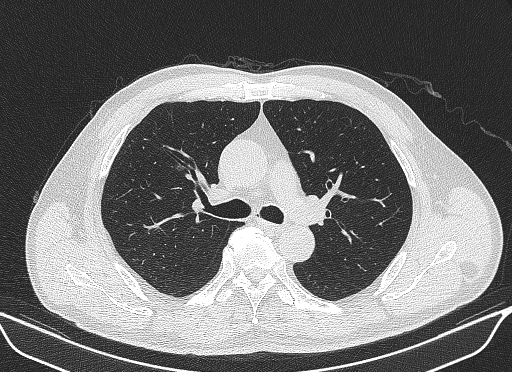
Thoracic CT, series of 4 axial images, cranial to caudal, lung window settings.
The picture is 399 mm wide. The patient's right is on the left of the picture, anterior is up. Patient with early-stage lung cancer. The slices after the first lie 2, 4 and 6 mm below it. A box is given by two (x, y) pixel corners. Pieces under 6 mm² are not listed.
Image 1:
A pure ground-glass nodule is seen within the right lung, with aerated lung around it; it measures about 15 x 11 mm here. Its bounding box is (174, 159)-(192, 172).
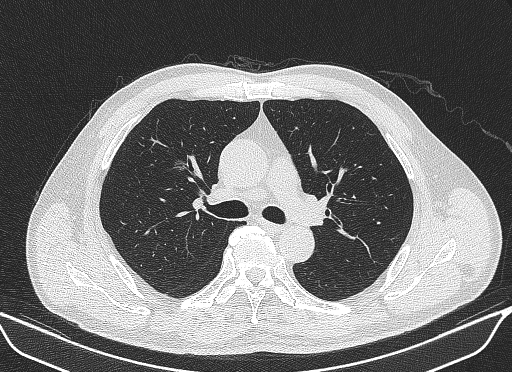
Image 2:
This slice shows a pure ground-glass nodule in the right lung, about 16 x 12 mm. Location on the image: (173, 159)-(193, 172).
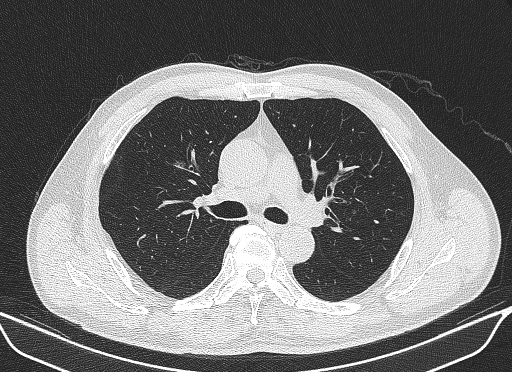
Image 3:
There is a ground-glass nodule within the right lung, with aerated lung around it, measuring about 16 x 10 mm on this slice. Its bounding box is (175, 159)-(193, 171).
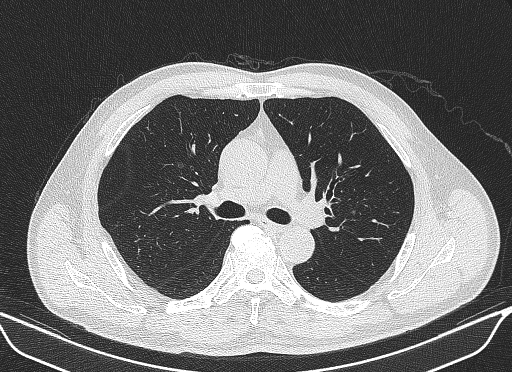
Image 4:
It measures about 6 by 6 mm on this slice. This slice lies near the lower end of the tumor. Its bounding box is (177, 163)-(183, 169).
Summary: The pure ground-glass nodule measures 16 by 12 mm at its widest and spans 11 mm craniocaudally. This is the known early-stage lung cancer.